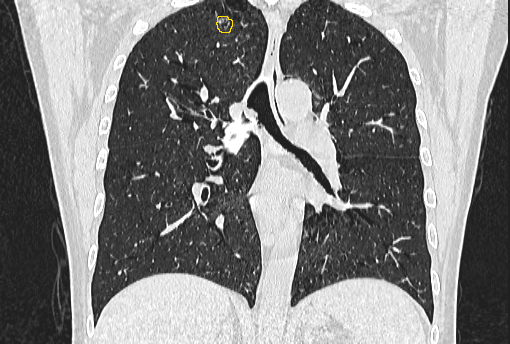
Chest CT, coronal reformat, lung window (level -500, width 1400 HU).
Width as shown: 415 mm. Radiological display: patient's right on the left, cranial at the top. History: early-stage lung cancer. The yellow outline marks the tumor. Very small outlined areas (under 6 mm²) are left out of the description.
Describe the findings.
A nodule is seen within the upper right lung, with aerated lung around it; it measures about 14 by 12 mm here. This is the known early-stage lung cancer.